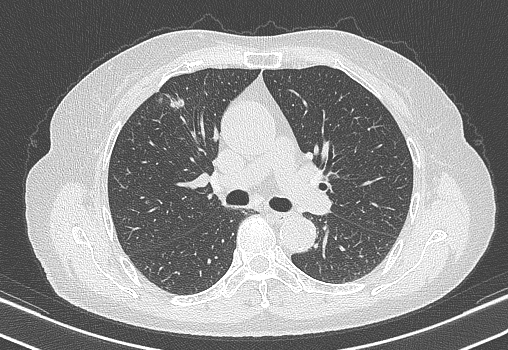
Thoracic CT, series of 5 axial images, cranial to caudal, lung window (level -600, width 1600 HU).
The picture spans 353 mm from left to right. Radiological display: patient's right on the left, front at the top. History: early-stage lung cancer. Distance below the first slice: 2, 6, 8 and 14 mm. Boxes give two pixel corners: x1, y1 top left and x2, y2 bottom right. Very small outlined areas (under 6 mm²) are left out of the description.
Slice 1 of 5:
A lesion is seen within the mid right lung, with aerated lung around it, anteriorly; it measures about 10 by 9 mm here. The tumor is larger on the slices below. Position: x1=171 y1=97 x2=184 y2=108.
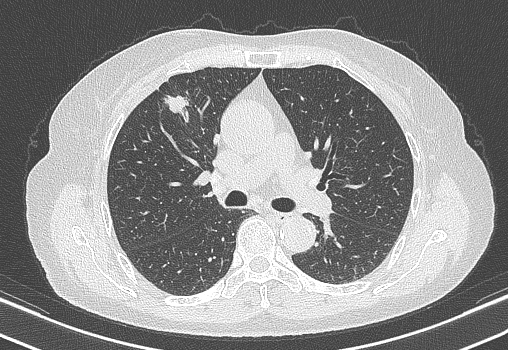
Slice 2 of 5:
At this level it is about 20 x 17 mm. Its bounding box is x1=166 y1=94 x2=193 y2=116.
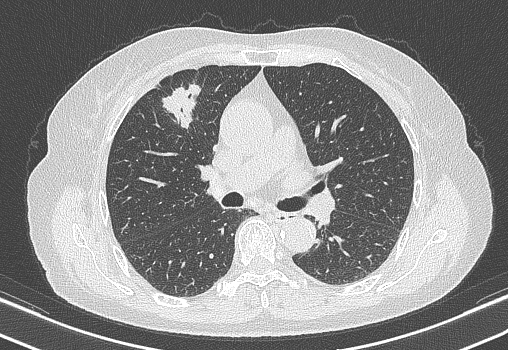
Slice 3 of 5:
At this level it is about 32 by 26 mm. Location on the image: x1=161 y1=85 x2=199 y2=128.
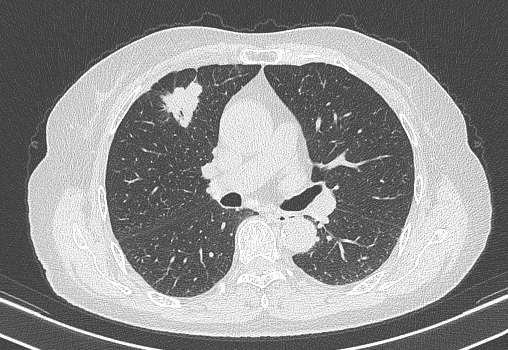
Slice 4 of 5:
At this level it is about 3.3 x 2.8 cm. Location on the image: x1=161 y1=83 x2=201 y2=126.
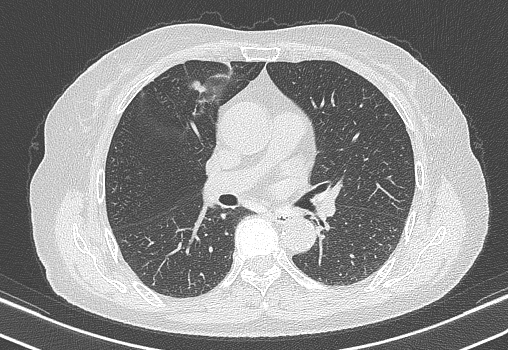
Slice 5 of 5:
Two separate areas of tumor are outlined on this slice. The tumor lies in the mid right lung, surrounded by aerated lung, anteriorly. Part 1 measures about 11 x 8 mm. Part 2 measures about 6 x 4 mm. This slice lies near the lower end of the tumor. Part 1. Location on the image: x1=191 y1=80 x2=203 y2=93. Part 2. Location on the image: x1=195 y1=97 x2=201 y2=103.
Impression: Solid mass measuring 33 x 28 mm on its widest slice and 18 mm from top to bottom, volume about 5.5 mL. This is the known early-stage lung cancer.